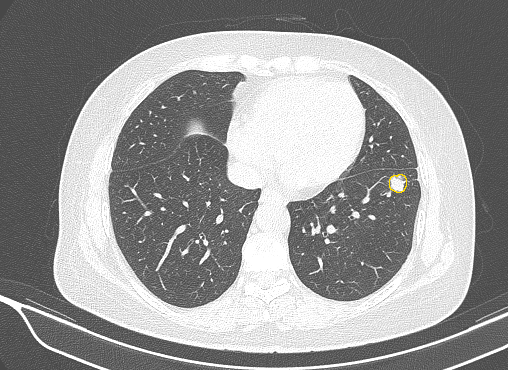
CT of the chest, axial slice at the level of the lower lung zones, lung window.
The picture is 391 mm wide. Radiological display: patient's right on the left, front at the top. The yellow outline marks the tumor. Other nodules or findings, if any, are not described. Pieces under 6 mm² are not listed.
On this image: Nodule within the lower left lung, with aerated lung around it, about 14 x 13 mm in this plane. This slice lies near the upper end of the tumor.